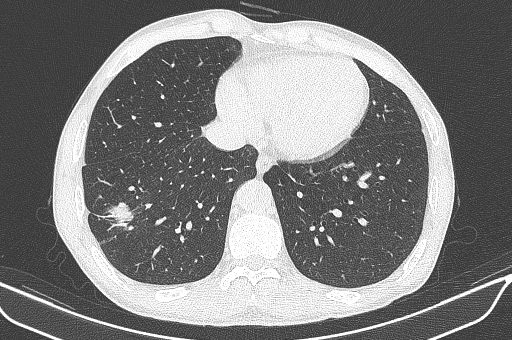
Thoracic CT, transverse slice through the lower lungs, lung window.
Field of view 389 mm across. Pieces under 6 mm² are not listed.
Findings: This slice shows a lesion in the lower right lung, surrounded by aerated lung, posteriorly, about 27 x 22 mm. This slice lies near the lower end of the tumor.